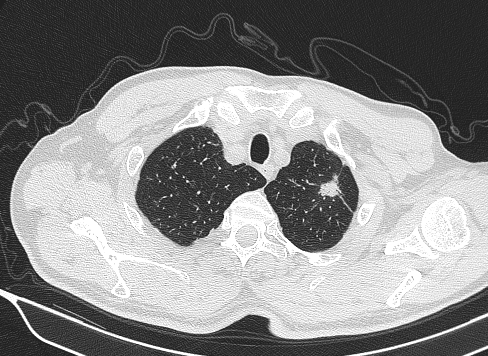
Chest CT, axial image at the level of the upper lung zones, lung window (level -500, width 1400 HU).
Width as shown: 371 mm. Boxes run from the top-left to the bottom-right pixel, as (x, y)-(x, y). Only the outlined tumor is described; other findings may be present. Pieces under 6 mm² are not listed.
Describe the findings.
Solid nodule within the upper left lung, with aerated lung around it, about 18 x 16 mm in this plane. Primary lung cancer should be considered.
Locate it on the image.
Its bounding box is (319, 175)-(339, 197).